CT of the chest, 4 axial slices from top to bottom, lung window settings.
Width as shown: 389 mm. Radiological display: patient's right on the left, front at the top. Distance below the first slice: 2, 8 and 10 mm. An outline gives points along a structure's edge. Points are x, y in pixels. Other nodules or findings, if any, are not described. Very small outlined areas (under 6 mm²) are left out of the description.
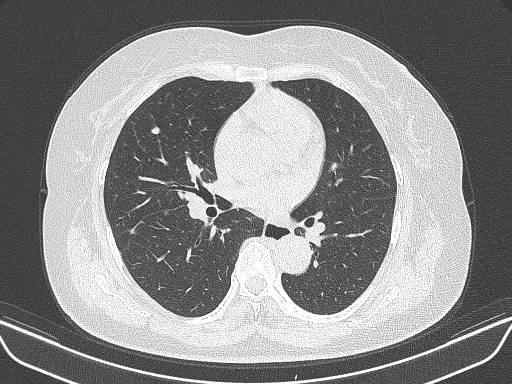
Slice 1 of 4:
There is a nodule in the mid right lung, surrounded by aerated lung, measuring about 11 by 6 mm on this slice. This slice lies near the upper end of the tumor. Its edge follows (132, 226) (136, 231) (140, 232) (136, 234) (129, 232) (127, 229).
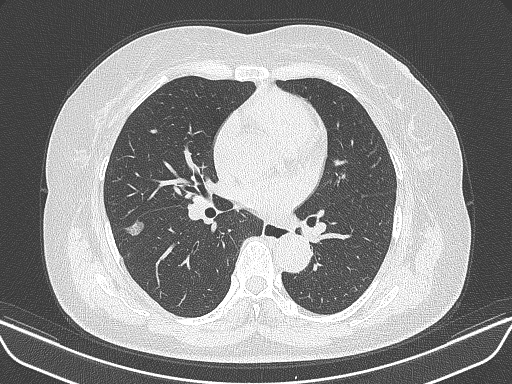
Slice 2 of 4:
The nodule measures about 16 x 12 mm here.
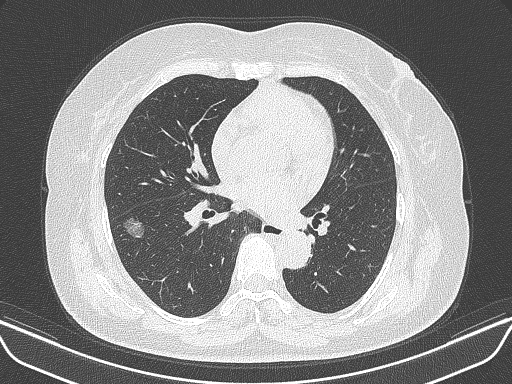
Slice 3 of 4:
It measures about 18 x 14 mm on this slice.
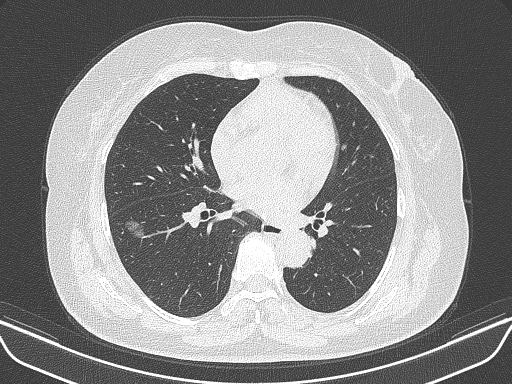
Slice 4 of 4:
At this level it is about 18 by 12 mm.
IMPRESSION: The nodule measures 1.8 x 1.4 cm at its widest and spans 14 mm craniocaudally. Suspicious for primary lung cancer.